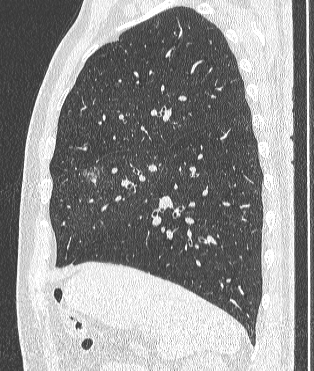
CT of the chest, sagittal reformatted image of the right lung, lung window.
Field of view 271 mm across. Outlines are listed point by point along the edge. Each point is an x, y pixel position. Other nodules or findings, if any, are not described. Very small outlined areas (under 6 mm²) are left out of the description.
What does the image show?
Pure ground-glass nodule within the mid right lung, with aerated lung around it, toward the front, about 17 by 14 mm in this plane. Concerning for primary lung cancer.
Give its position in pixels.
Its edge follows 93,164 96,164 98,173 98,179 95,182 93,180 88,181 84,175 85,171 89,171.